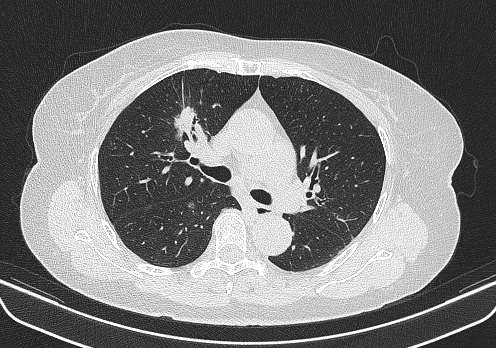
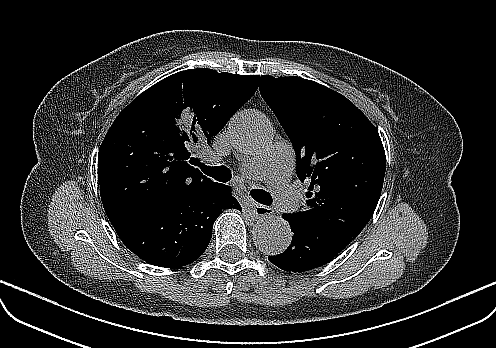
Thoracic CT, axial slice, lung window, then mediastinal window.
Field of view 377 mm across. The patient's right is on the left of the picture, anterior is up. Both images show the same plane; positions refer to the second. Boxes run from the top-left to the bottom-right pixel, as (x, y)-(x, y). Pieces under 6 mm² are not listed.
- Findings: This slice shows a solid nodule within the mid right lung, toward the front, about 23 x 22 mm.
- Position: (173, 106)-(202, 134).
- Impression: Primary lung cancer should be considered.